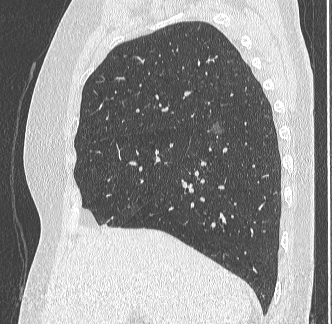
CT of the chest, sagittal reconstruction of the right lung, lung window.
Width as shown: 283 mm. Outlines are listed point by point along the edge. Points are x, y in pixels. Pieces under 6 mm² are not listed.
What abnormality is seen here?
A ground-glass nodule is seen in the mid right lung, surrounded by aerated lung, toward the back; it measures about 1.3 x 1.1 cm here. Concerning for primary lung cancer.
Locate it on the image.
Its edge follows 214,121 219,121 221,124 222,132 219,134 214,134 212,131.